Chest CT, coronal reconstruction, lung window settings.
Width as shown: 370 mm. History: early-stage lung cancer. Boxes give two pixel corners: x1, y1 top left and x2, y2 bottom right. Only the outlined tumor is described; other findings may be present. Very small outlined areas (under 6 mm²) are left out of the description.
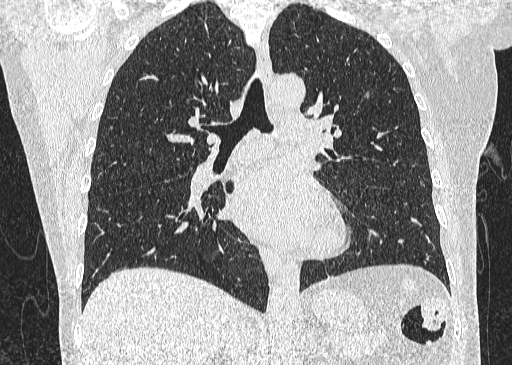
FINDINGS: Nodule within the upper left lung, with aerated lung around it, about 9 by 6 mm in this plane. This plane passes near the tumor's edge. Position: x1=364 y1=89 x2=372 y2=99.